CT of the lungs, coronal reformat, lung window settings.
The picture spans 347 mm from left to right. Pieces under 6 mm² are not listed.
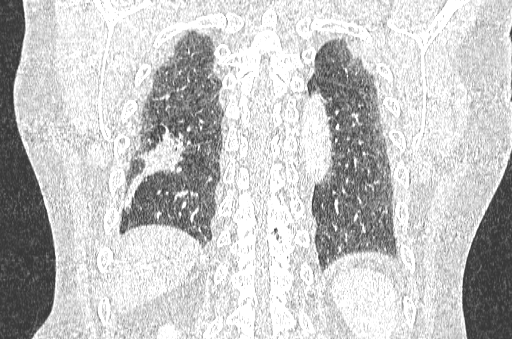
A solid mass is seen in the right lung, surrounded by aerated lung; it measures about 3.3 x 2.6 cm here. Suspicious for primary lung cancer.